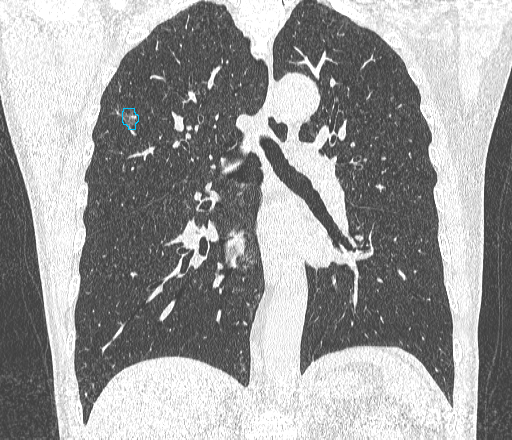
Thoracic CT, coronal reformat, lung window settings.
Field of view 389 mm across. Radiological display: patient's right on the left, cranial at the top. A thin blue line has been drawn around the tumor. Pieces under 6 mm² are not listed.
On this image: There is a nodule in the upper right lung, surrounded by aerated lung, measuring about 17 by 12 mm on this plane.
Impression: Primary lung cancer should be considered.